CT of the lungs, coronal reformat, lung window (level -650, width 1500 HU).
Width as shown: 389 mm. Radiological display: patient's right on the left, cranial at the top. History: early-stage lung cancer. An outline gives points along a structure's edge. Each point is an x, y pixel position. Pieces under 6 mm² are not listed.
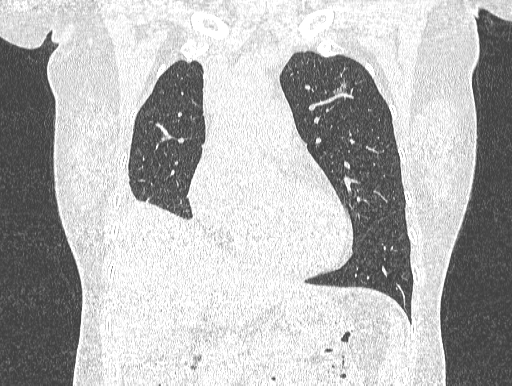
There is a nodule within the upper left lung, with aerated lung around it, measuring about 18 x 11 mm on this plane. Its outline runs through 341,80 350,82 351,86 345,92 345,94 341,95 340,98 337,100 336,95 333,94 333,88. This is the known early-stage lung cancer.